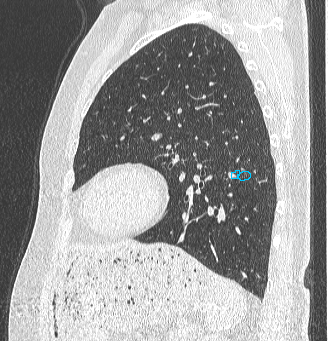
CT of the chest, sagittal reconstruction of the left lung, lung window.
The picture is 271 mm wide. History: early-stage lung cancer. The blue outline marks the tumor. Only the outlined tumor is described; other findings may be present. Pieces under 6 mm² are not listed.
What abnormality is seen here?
Two separate areas of tumor are outlined on this plane. The tumor lies within the left lung, with aerated lung around it, posteriorly. Part 1 measures about 10 x 6 mm. Part 2 measures about 8 x 6 mm. This plane passes near the tumor's edge.